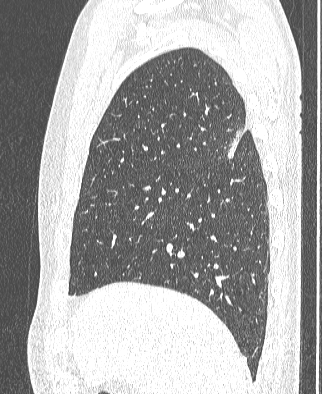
CT of the chest, sagittal reformat through the right lung, lung window (level -700, width 1500 HU).
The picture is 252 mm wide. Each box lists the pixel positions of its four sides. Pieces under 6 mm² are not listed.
Two separate areas of tumor are outlined on this plane. The tumor lies within the mid right lung, with aerated lung around it, posteriorly. Part 1 measures about 11 x 7 mm. Part 2 measures about 6 x 4 mm. Only the margin of the tumor lies in this plane. Part 1. Location on the image: left=228, top=142, right=236, bottom=154. Part 2. Its bounding box is left=235, top=133, right=238, bottom=139.